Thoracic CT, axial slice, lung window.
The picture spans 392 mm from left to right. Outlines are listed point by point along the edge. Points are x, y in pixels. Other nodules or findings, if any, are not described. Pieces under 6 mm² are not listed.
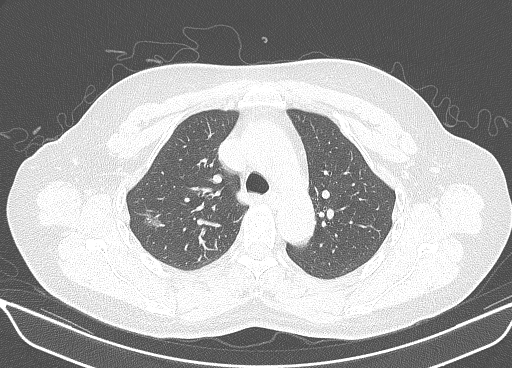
This slice shows a nodule in the right lung, surrounded by aerated lung, about 15 by 12 mm. Outline: 147,211 151,213 154,212 155,214 158,214 160,216 160,221 158,226 152,227 142,219 142,216. Concerning for primary lung cancer.